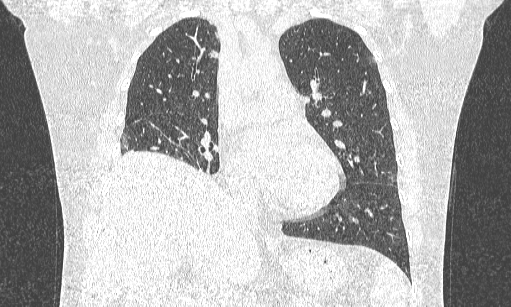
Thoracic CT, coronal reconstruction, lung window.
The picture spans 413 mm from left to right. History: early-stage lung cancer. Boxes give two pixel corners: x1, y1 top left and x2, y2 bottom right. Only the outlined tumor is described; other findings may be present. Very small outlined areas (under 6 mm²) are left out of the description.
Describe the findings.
There is a solid nodule within the upper right lung, measuring about 10 by 9 mm on this plane. This is the known early-stage lung cancer.
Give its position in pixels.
It lies within x1=209 y1=49 x2=218 y2=60.